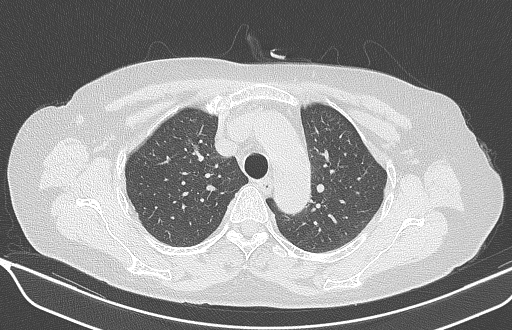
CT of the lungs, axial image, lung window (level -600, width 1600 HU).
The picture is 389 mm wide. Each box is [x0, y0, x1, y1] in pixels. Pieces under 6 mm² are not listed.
There is a nodule within the upper right lung, with aerated lung around it, toward the front, measuring about 13 by 9 mm on this slice. Position: [188, 139, 199, 155]. Suspicious for primary lung cancer.